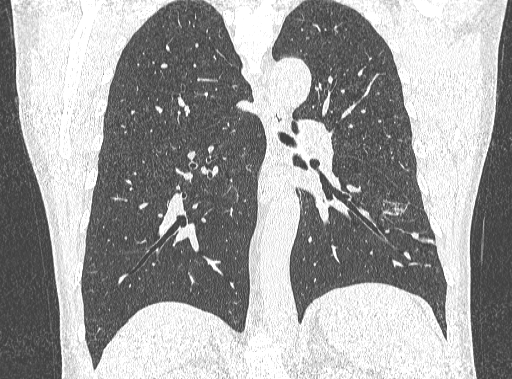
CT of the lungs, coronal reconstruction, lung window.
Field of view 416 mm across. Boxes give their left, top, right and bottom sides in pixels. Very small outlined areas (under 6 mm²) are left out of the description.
{"findings": "A nodule is seen within the left lung, with aerated lung around it; it measures about 14 x 12 mm here. This plane passes near the tumor's edge.", "position": "left=390, top=203, right=405, bottom=216."}